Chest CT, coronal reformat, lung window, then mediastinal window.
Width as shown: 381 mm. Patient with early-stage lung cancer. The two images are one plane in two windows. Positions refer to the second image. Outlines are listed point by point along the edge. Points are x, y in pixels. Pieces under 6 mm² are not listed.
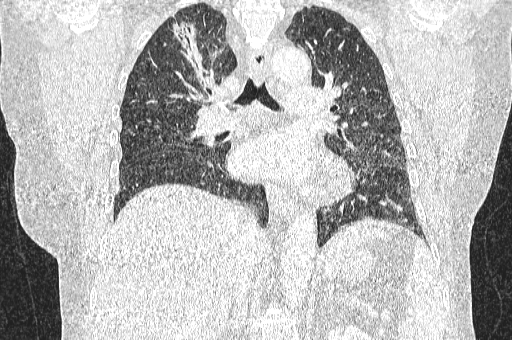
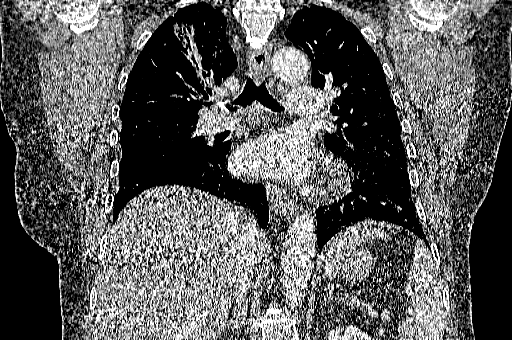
Findings: A solid mass is seen within the upper right lung, with aerated lung around it; it measures about 3.7 x 2.2 cm here. Outline: (180, 19) (187, 19) (189, 24) (194, 24) (194, 26) (196, 27) (196, 34) (198, 38) (201, 58) (200, 62) (187, 61) (188, 54) (186, 48) (182, 47) (182, 44) (175, 37) (174, 31) (170, 30) (170, 24) (175, 24).
Impression: In keeping with the known early-stage lung cancer.